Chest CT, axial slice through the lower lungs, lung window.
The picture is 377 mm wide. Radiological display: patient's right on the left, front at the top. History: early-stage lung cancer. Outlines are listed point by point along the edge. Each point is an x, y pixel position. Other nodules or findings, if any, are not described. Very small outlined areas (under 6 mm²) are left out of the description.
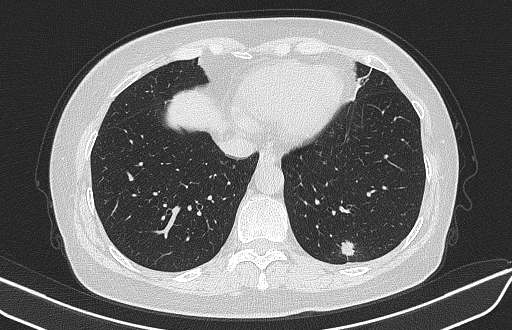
FINDINGS: There is a solid nodule in the lower left lung, surrounded by aerated lung, toward the back, measuring about 12 by 11 mm on this slice. Its edge follows 346,240 348,241 350,240 355,247 354,251 351,254 345,254 341,251 340,247.
IMPRESSION: In keeping with the known early-stage lung cancer.